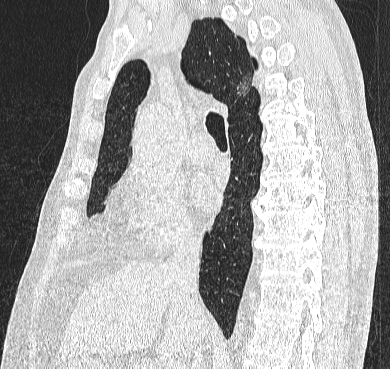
CT of the lungs, sagittal reformat of the right lung, lung window settings.
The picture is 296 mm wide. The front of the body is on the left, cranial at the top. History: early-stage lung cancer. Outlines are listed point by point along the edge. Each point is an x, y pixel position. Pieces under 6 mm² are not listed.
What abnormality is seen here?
There is a nodule in the upper right lung, measuring about 20 x 12 mm on this plane. This plane passes near the tumor's edge.
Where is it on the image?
Its outline runs through 249,72 254,75 254,78 250,80 251,86 248,88 247,91 244,91 240,95 239,88 236,87 236,82 238,82 239,79 242,78 242,76 247,76.